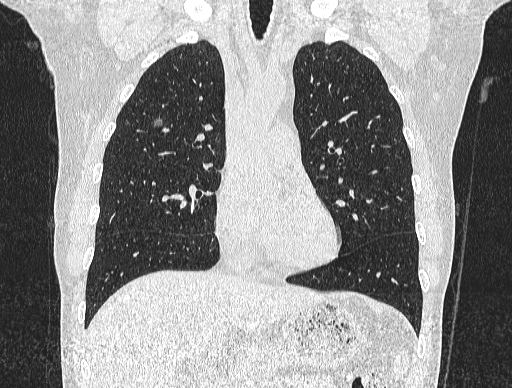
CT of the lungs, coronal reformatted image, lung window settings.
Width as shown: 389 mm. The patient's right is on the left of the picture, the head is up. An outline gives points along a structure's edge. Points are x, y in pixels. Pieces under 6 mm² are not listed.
Findings: Nodule within the right lung, with aerated lung around it, about 9 by 9 mm in this plane. Outline: 154,118 162,118 161,127 156,127 153,123.
Conclusion: Suspicious for primary lung cancer.